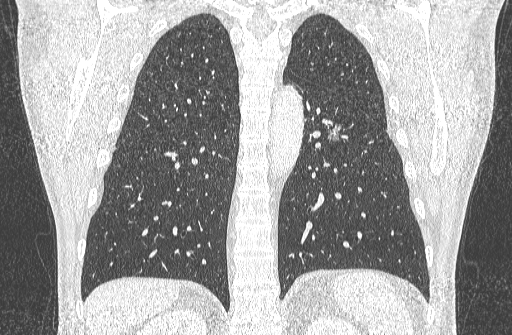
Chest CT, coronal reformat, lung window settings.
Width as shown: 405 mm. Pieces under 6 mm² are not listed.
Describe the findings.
There is a nodule within the mid left lung, with aerated lung around it, measuring about 2.0 x 1.5 cm on this plane. Suspicious for primary lung cancer.